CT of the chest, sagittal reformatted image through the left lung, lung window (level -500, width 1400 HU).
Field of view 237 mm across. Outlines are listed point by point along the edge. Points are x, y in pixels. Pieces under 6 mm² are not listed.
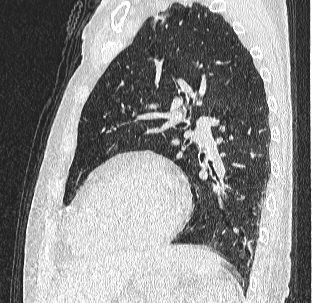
Nodule within the upper left lung, about 19 by 13 mm in this plane. Outline: (164, 12) (170, 12) (171, 14) (171, 20) (168, 25) (166, 27) (164, 25) (162, 27) (161, 24) (160, 25) (158, 24) (155, 26) (155, 28) (152, 27) (150, 24) (150, 21) (158, 13). Suspicious for primary lung cancer.